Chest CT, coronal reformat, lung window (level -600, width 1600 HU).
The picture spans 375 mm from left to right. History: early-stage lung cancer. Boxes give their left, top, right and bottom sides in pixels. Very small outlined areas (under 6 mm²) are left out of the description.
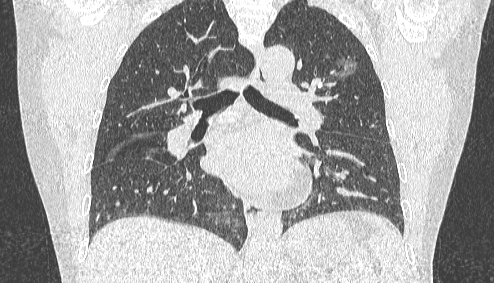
This plane shows a nodule within the upper left lung, with aerated lung around it, about 23 x 16 mm. It lies within left=334, top=55, right=356, bottom=79. This is the known early-stage lung cancer.